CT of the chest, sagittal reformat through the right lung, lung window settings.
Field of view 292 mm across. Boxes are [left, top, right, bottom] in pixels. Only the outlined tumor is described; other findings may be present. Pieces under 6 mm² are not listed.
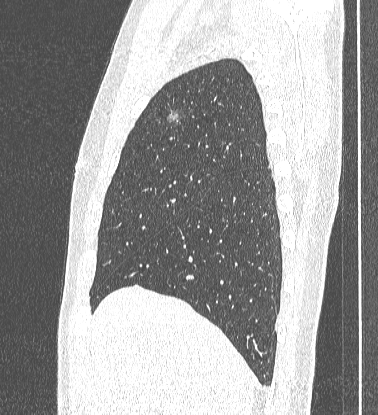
On this image: This plane shows a nodule in the right lung, surrounded by aerated lung, about 20 x 11 mm. Location on the image: [167, 108, 186, 126].
IMPRESSION: Primary lung cancer should be considered.